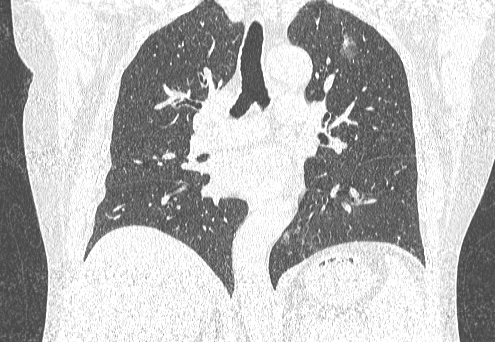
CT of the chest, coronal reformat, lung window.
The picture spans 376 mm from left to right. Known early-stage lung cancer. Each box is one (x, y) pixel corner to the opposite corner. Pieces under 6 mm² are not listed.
Description: A nodule is seen within the upper left lung, with aerated lung around it; it measures about 2.2 x 1.5 cm here. Its bounding box is (339, 32) to (358, 60).
Impression: In keeping with the known early-stage lung cancer.